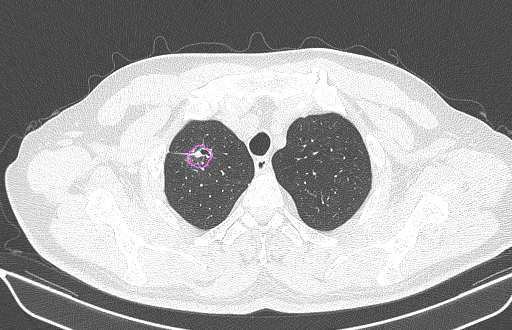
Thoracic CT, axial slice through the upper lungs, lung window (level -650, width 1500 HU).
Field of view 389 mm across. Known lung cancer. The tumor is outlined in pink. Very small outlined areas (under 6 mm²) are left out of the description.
- Findings: This slice shows a lesion within the upper right lung, with aerated lung around it, about 19 x 16 mm. This slice lies near the upper end of the tumor.